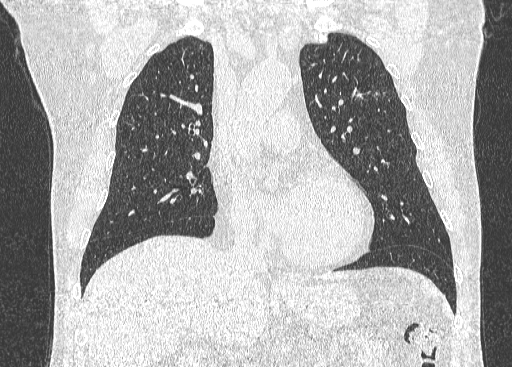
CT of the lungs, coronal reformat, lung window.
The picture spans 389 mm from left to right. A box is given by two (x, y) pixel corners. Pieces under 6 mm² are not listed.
FINDINGS: This plane shows a nodule within the upper left lung, with aerated lung around it, about 1.5 x 1.1 cm. Its bounding box is (373, 87)-(386, 103).
IMPRESSION: Primary lung cancer should be considered.